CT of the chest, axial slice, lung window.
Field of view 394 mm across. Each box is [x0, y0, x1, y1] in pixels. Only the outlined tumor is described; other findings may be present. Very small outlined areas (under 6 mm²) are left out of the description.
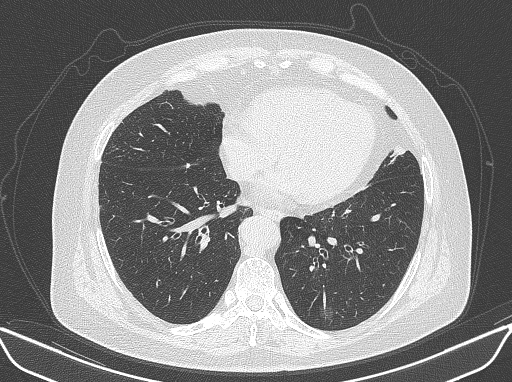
On this image: A nodule is seen in the lower left lung, surrounded by aerated lung, toward the back; it measures about 14 x 13 mm here. Position: [318, 303, 334, 319].
Summary: Concerning for primary lung cancer.